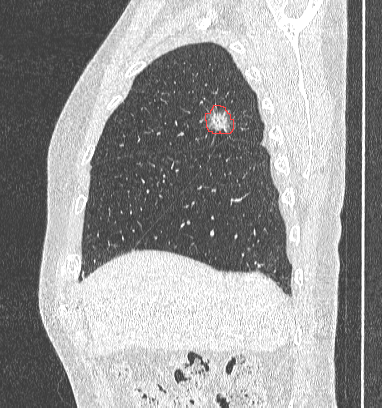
CT of the chest, sagittal reconstruction of the right lung, lung window (level -600, width 1600 HU).
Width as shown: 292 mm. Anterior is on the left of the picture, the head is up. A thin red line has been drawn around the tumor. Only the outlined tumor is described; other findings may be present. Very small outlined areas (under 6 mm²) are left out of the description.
FINDINGS: A nodule is seen within the mid right lung, with aerated lung around it; it measures about 24 x 20 mm here.
Impression: Primary lung cancer should be considered.